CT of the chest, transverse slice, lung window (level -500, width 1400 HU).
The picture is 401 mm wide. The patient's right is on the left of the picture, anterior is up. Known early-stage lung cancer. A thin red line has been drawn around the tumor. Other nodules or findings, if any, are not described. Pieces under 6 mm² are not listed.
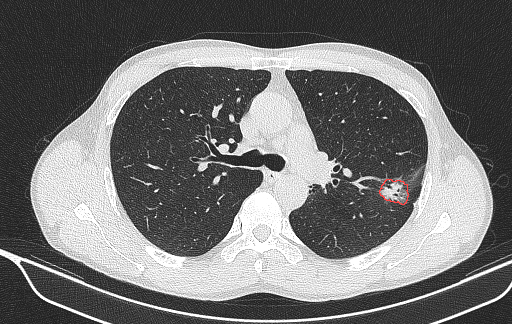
Description: A nodule is seen in the left lung, surrounded by aerated lung; it measures about 23 by 21 mm here.
Impression: In keeping with the known early-stage lung cancer.